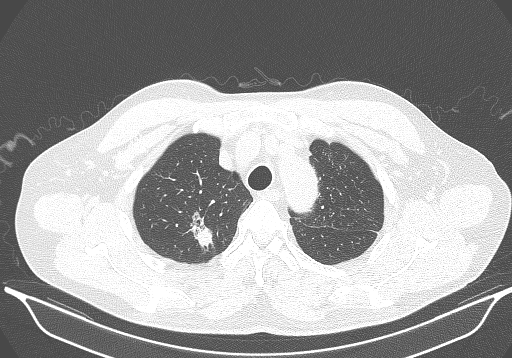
Chest CT, axial slice through the upper lungs, lung window settings.
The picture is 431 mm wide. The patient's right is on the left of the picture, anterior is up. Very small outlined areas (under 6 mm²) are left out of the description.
This slice shows a mass in the upper right lung, surrounded by aerated lung, posteriorly, about 35 x 20 mm. Concerning for primary lung cancer.